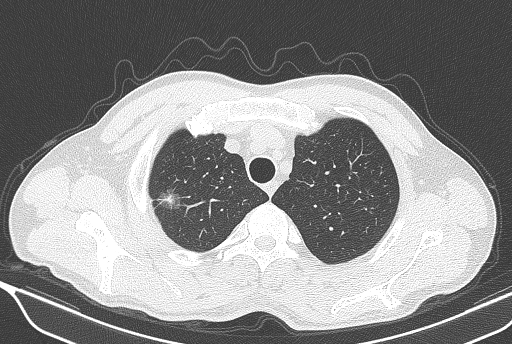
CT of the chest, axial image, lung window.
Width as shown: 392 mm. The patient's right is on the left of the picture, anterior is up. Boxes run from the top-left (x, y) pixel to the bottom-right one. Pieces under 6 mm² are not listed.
FINDINGS: This slice shows a nodule within the upper right lung, with aerated lung around it, about 2.0 x 1.6 cm. Its bounding box is (158, 188) to (180, 210).
Conclusion: Suspicious for primary lung cancer.